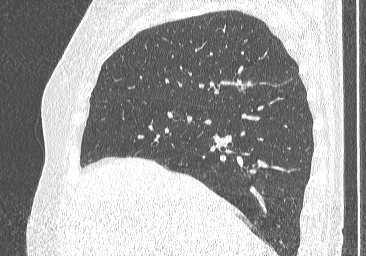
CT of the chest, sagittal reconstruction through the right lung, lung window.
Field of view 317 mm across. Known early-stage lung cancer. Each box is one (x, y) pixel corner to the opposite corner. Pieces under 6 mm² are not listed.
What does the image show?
A nodule is seen in the right lung, surrounded by aerated lung; it measures about 2.0 x 1.6 cm here. This is the known early-stage lung cancer.
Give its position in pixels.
It lies within (235, 77) to (257, 95).